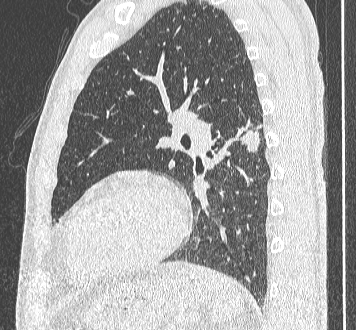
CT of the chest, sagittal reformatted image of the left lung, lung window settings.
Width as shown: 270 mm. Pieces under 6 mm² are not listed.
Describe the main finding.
Solid nodule in the mid left lung, posteriorly, about 19 x 15 mm in this plane. Concerning for primary lung cancer.